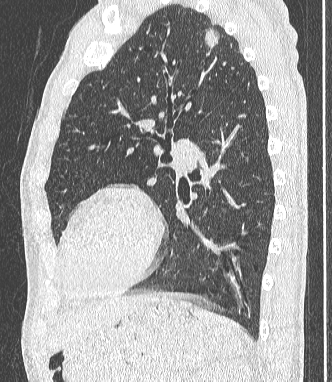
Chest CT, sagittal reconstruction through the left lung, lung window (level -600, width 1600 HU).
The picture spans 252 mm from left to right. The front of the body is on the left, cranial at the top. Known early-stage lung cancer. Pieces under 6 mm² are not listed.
A solid nodule is seen within the upper left lung, with aerated lung around it, toward the back; it measures about 16 by 13 mm here. This is the known early-stage lung cancer.